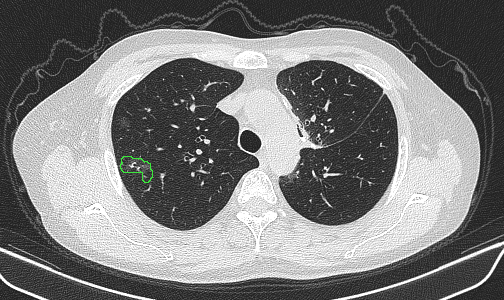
Thoracic CT, axial slice, lung window.
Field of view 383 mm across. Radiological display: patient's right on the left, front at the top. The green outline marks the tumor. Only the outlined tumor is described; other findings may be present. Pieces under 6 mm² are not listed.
- Findings: A nodule is seen in the upper right lung, surrounded by aerated lung; it measures about 2.6 x 1.5 cm here.
- Impression: Concerning for primary lung cancer.